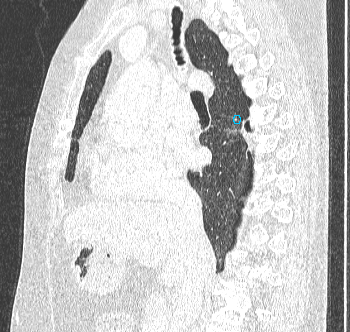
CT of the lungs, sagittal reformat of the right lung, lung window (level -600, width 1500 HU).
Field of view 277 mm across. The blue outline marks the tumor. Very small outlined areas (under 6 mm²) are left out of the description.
On this image: There is a lesion within the mid right lung, posteriorly, measuring about 6 by 5 mm on this plane. Only the margin of the tumor lies in this plane.